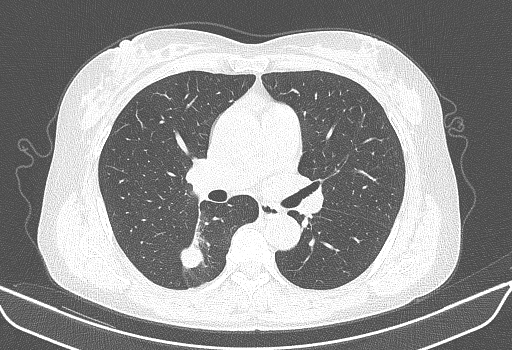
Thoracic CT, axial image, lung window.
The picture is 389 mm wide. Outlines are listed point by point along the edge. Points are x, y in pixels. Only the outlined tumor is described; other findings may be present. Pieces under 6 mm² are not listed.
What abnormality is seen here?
There is a lesion in the mid right lung, posteriorly, measuring about 28 by 21 mm on this slice. The tumor is larger on the slices below.
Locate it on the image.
Its edge follows (194, 236) (202, 236) (208, 241) (206, 245) (202, 242) (197, 242) (195, 244) (204, 253) (202, 257) (205, 259) (199, 266) (197, 265) (194, 268) (185, 268) (183, 266) (183, 262) (179, 261) (180, 255) (178, 253) (184, 247) (185, 243) (191, 243).